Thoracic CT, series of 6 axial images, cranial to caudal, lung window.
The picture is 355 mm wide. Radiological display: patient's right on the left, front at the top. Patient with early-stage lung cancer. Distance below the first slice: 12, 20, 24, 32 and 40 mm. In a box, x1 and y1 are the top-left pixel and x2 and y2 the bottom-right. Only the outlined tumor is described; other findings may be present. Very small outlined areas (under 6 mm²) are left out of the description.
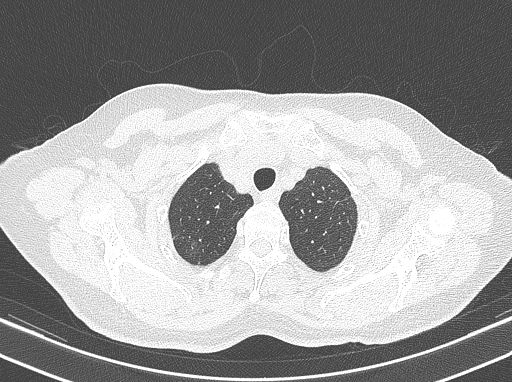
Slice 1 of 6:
There is a lesion within the upper right lung, with aerated lung around it, measuring about 6 x 6 mm on this slice. The tumor is larger on the slices below. It lies within x1=190 y1=242 x2=197 y2=249.
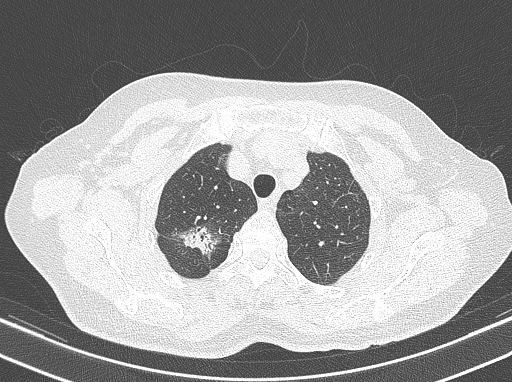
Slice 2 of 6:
A solid mass is seen within the upper right lung; it measures about 32 by 20 mm here.
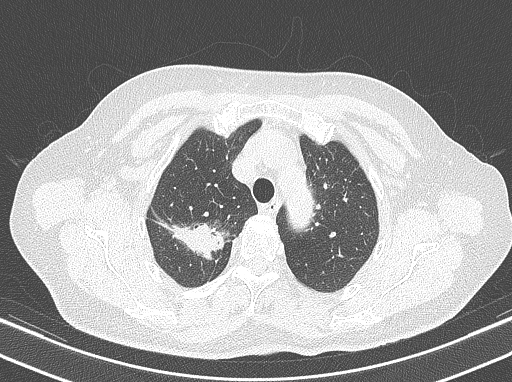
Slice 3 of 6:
At this level it is about 4.0 x 2.7 cm.
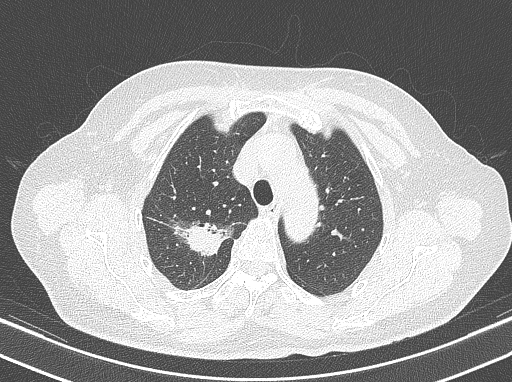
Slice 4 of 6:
The solid mass measures about 4.5 x 3.0 cm here.
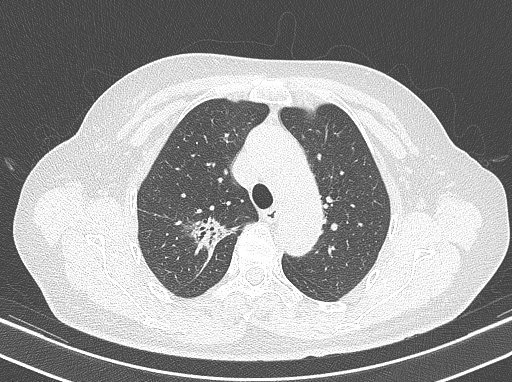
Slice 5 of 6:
It measures about 32 by 24 mm on this slice.
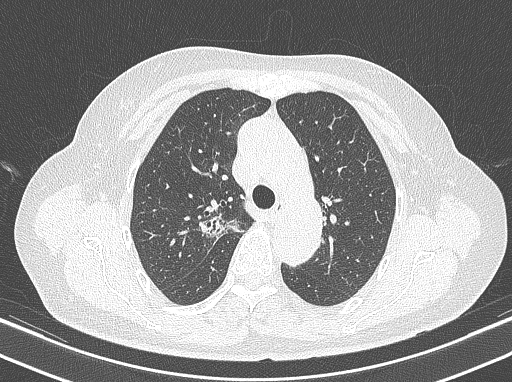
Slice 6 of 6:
There is a lesion in the right lung, measuring about 28 by 21 mm on this slice.
Impression: Solid mass measuring 4.5 x 3.0 cm on its widest slice and 48 mm from top to bottom, volume about 20 mL. This is the known early-stage lung cancer.